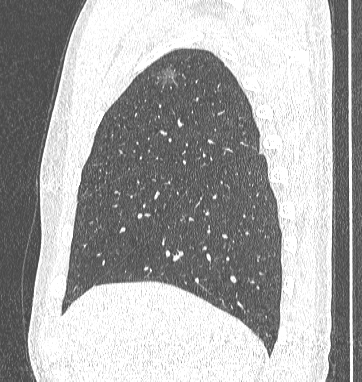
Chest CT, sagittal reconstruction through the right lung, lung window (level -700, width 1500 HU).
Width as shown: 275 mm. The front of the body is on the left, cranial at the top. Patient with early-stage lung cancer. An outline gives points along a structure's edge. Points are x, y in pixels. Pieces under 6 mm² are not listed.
FINDINGS: A pure ground-glass nodule is seen in the upper right lung, surrounded by aerated lung; it measures about 16 x 16 mm here. Its edge follows (159, 70) (175, 70) (175, 79) (173, 85) (164, 85) (163, 83) (160, 83) (158, 81) (157, 76).
IMPRESSION: This is the known early-stage lung cancer.